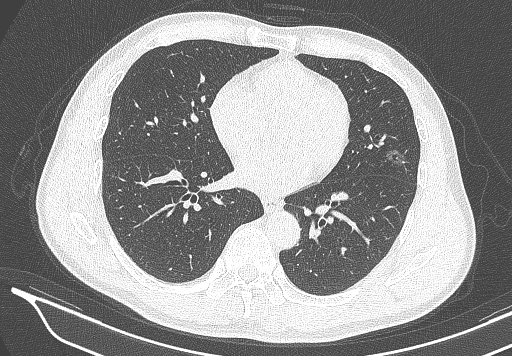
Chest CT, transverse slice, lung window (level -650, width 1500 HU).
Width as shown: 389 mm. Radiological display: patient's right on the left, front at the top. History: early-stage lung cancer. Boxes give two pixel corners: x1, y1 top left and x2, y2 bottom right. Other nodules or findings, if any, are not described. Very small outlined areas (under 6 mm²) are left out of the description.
On this image: This slice shows a nodule within the lower left lung, with aerated lung around it, about 15 x 13 mm. Location on the image: x1=386 y1=149 x2=403 y2=166.
Conclusion: In keeping with the known early-stage lung cancer.